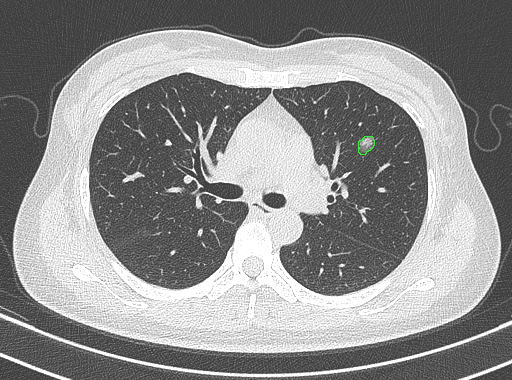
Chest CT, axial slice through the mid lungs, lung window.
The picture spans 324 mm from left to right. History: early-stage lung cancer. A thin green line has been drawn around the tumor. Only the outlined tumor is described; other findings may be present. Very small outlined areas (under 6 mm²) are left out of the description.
{"findings": "This slice shows a nodule within the mid left lung, with aerated lung around it, about 13 by 9 mm.", "impression": "This is the known early-stage lung cancer."}